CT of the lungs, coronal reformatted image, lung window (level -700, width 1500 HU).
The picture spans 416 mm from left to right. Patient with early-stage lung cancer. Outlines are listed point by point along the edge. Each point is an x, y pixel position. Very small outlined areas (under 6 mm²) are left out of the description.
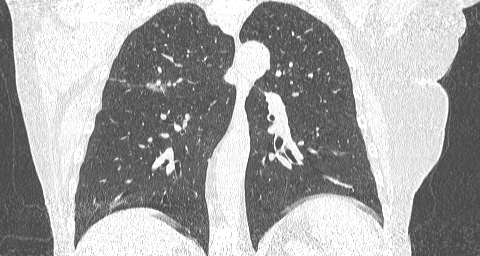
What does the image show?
This plane shows a nodule in the right lung, surrounded by aerated lung, about 20 by 17 mm. In keeping with the known early-stage lung cancer.
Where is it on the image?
Its edge follows (151, 78) (162, 78) (162, 80) (167, 83) (167, 89) (165, 91) (165, 94) (153, 94) (151, 90) (147, 89) (146, 82) (149, 82) (151, 80).